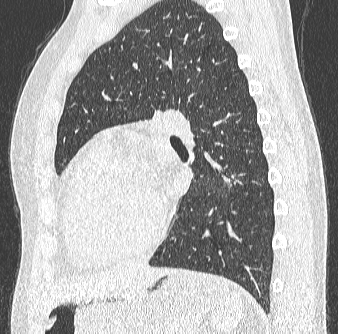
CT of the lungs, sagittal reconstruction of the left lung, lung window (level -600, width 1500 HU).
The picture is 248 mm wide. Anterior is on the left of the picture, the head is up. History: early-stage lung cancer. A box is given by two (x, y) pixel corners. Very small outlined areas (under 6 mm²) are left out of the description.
A nodule is seen in the left lung, surrounded by aerated lung, toward the back; it measures about 14 x 11 mm here. Its bounding box is (222, 173)-(236, 186). This is the known early-stage lung cancer.